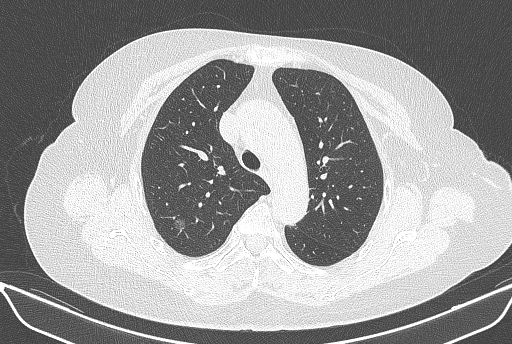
CT of the lungs, axial image at the level of the upper lung zones, lung window (level -650, width 1500 HU).
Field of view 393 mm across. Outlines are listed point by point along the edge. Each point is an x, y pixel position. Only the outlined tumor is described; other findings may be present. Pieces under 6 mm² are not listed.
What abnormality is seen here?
There is a nodule within the upper right lung, with aerated lung around it, toward the back, measuring about 10 by 9 mm on this slice. Concerning for primary lung cancer.
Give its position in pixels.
Its edge follows (178, 219) (184, 221) (184, 228) (182, 230) (179, 230) (178, 228) (174, 226) (176, 220).